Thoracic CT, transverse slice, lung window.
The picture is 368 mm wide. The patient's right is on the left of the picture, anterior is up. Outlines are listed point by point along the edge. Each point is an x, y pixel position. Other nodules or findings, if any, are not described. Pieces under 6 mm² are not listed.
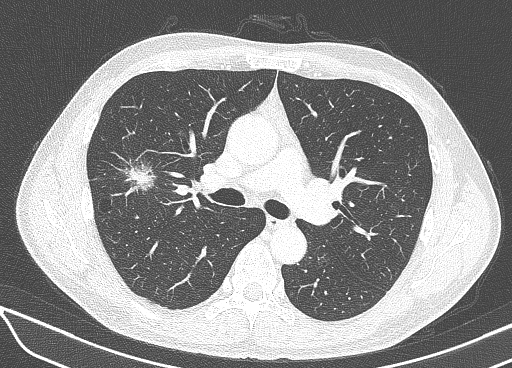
Description: There is a nodule in the mid right lung, surrounded by aerated lung, measuring about 28 x 26 mm on this slice. Its edge follows 144,158 154,169 157,175 157,183 155,186 144,193 133,192 127,186 123,178 123,175 125,174 123,168 125,163 128,163 131,160 142,161.
Conclusion: Suspicious for primary lung cancer.